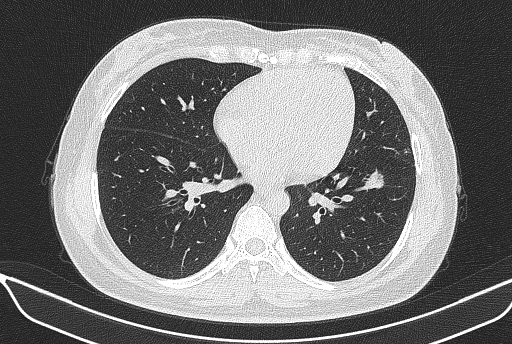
CT of the chest, transverse slice, lung window (level -500, width 1400 HU).
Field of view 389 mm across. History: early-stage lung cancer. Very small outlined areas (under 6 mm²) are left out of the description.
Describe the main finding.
This slice shows a solid nodule in the left lung, surrounded by aerated lung, about 20 by 15 mm. In keeping with the known early-stage lung cancer.